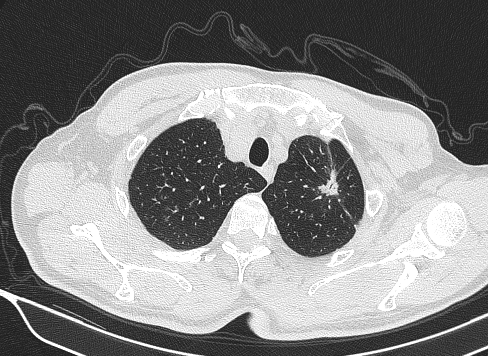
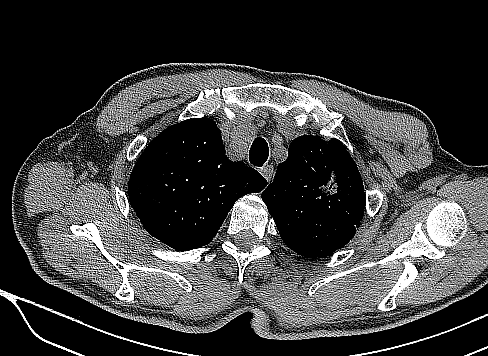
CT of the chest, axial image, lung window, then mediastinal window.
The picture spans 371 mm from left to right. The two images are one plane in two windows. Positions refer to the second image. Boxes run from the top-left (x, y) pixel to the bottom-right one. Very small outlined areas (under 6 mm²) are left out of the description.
{"findings": "There is a solid nodule within the upper left lung, with aerated lung around it, measuring about 2.0 x 1.6 cm on this slice.", "position": "(318, 171) to (338, 195).", "impression": "Suspicious for primary lung cancer."}